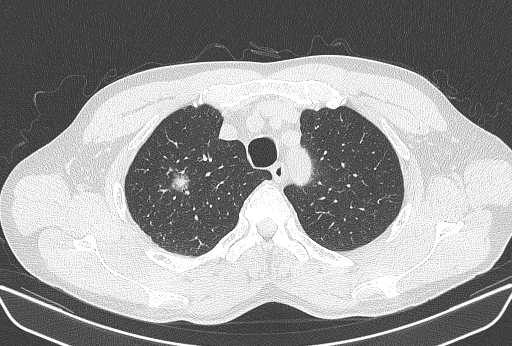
CT of the chest, axial image through the upper lungs, lung window (level -600, width 1500 HU).
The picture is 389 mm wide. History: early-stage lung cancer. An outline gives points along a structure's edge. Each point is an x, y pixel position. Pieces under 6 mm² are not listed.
FINDINGS: There is a nodule within the upper right lung, with aerated lung around it, measuring about 1.6 x 1.6 cm on this slice. Its edge follows (177, 172) (180, 172) (186, 175) (189, 179) (189, 185) (185, 191) (179, 190) (175, 191) (170, 187) (170, 185) (173, 182) (173, 177) (175, 173).
Summary: In keeping with the known early-stage lung cancer.